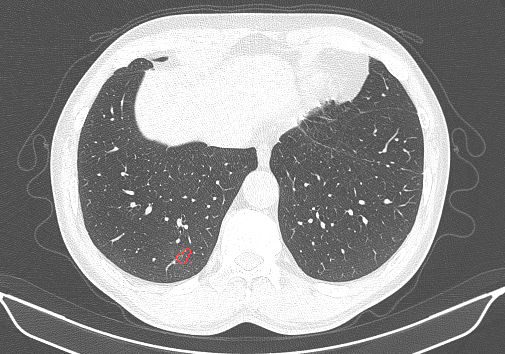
CT of the lungs, axial image through the lower lungs, lung window.
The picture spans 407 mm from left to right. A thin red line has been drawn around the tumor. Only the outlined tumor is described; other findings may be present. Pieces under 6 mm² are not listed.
There is a lesion within the lower right lung, with aerated lung around it, toward the back, measuring about 12 x 9 mm on this slice. This slice lies near the lower end of the tumor.